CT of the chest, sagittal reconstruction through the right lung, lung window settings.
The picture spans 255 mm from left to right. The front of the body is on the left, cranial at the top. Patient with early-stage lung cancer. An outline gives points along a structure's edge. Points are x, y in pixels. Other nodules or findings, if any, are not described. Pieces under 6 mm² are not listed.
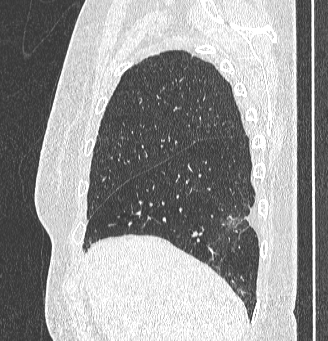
Findings: Nodule within the lower right lung, with aerated lung around it, toward the back, about 10 by 6 mm in this plane. Only the margin of the tumor lies in this plane. Its edge follows (228, 215) (230, 215) (232, 219) (232, 224) (230, 227) (228, 227) (226, 224) (229, 219).